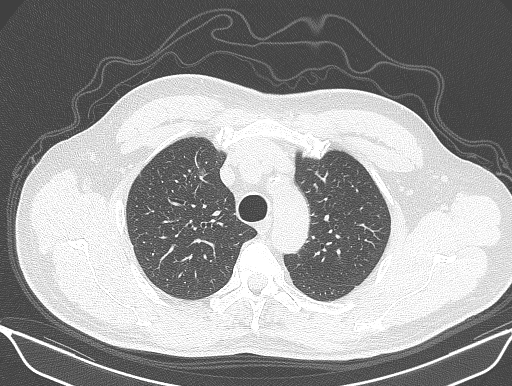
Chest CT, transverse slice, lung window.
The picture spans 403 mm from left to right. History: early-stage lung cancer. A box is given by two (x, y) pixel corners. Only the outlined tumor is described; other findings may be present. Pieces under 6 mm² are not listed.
A nodule is seen in the upper right lung, surrounded by aerated lung, anteriorly; it measures about 10 x 9 mm here. Position: (195, 165)-(206, 176). This is the known early-stage lung cancer.